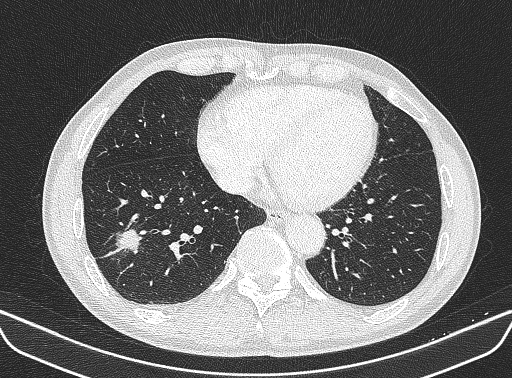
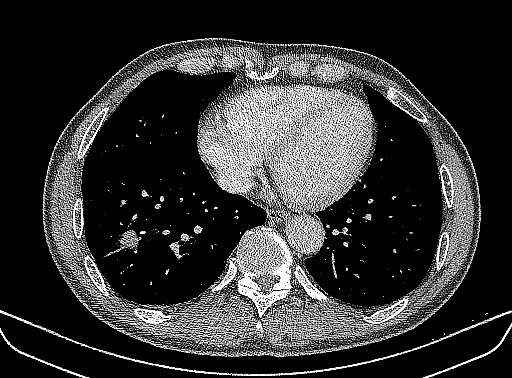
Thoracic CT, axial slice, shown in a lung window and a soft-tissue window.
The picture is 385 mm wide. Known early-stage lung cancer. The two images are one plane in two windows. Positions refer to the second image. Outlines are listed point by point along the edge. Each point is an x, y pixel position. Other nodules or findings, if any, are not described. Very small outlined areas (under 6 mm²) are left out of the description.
Findings: There is a solid nodule in the lower right lung, surrounded by aerated lung, posteriorly, measuring about 24 by 20 mm on this slice. It has a median CT number of about 30 HU. Outline: 132,228 135,233 138,233 136,244 138,245 138,253 134,253 130,250 129,246 125,247 127,248 127,251 125,252 122,249 119,249 115,244 115,233 117,232 121,234 125,230.
Conclusion: This is the known early-stage lung cancer.